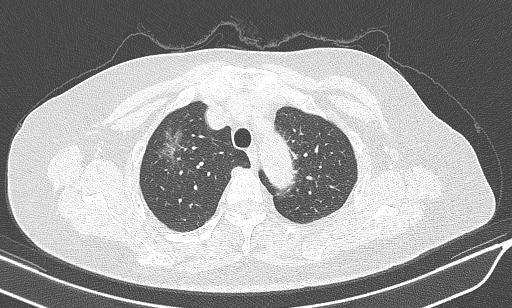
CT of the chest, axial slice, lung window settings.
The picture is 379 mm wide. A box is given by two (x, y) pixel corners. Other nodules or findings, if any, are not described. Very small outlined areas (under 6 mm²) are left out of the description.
There is a mass within the upper right lung, with aerated lung around it, measuring about 3.1 x 2.2 cm on this slice. Position: (158, 129)-(185, 169). Concerning for primary lung cancer.